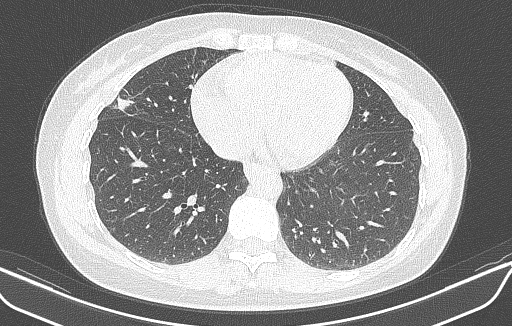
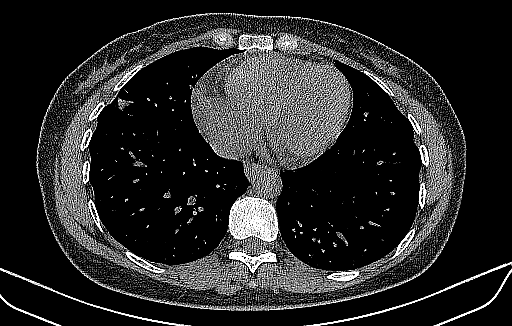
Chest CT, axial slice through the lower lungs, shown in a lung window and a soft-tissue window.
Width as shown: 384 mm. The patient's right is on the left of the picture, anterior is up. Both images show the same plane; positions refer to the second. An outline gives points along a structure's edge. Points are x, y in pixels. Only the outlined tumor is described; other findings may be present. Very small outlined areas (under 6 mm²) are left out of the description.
There is a solid nodule within the lower right lung, with aerated lung around it, toward the front, measuring about 1.7 x 1.4 cm on this slice. Outline: 127,91 131,93 133,92 135,96 132,98 134,99 134,102 131,105 133,108 131,111 128,110 127,111 125,108 122,110 117,105 117,100 122,96 124,97. Suspicious for primary lung cancer.